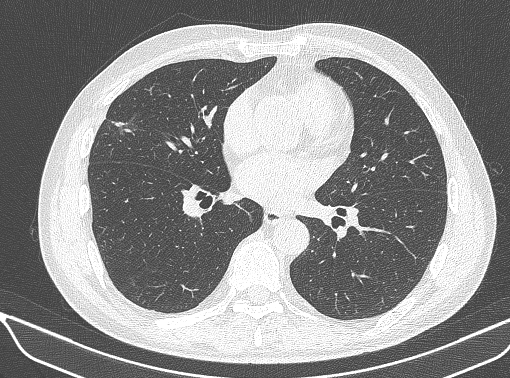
CT of the lungs, transverse slice, lung window settings.
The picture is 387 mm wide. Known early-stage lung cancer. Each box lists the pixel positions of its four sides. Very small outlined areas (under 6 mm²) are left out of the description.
Findings: A nodule is seen within the right lung, with aerated lung around it, toward the front; it measures about 9 by 5 mm here. The tumor is larger on the slices below. Its bounding box is left=112, top=120, right=123, bottom=125.